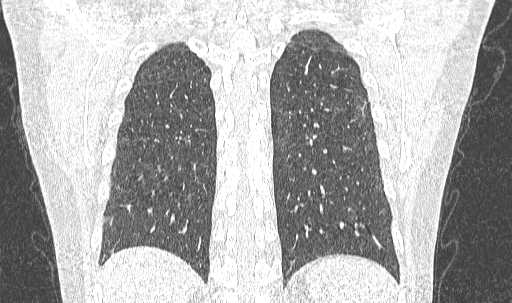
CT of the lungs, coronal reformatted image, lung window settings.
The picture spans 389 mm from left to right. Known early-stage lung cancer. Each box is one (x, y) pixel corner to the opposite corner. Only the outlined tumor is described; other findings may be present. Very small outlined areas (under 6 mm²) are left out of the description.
- Findings: Two separate areas of tumor are outlined on this plane. The tumor lies in the mid left lung, surrounded by aerated lung. Part 1 measures about 6 x 5 mm. Part 2 measures about 6 x 3 mm. This plane passes near the tumor's edge.
- Position: Part 1. It lies within (359, 101) to (365, 107). Part 2. Its bounding box is (353, 103) to (356, 110).